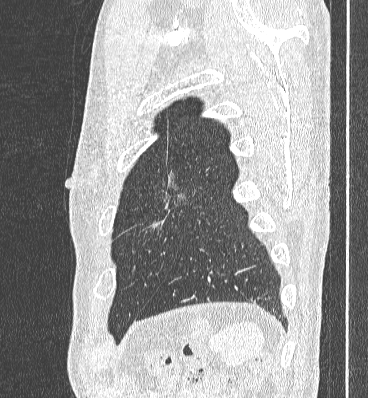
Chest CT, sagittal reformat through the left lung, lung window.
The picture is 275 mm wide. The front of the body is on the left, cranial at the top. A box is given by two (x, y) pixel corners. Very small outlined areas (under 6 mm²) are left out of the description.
Description: This plane shows a lesion in the left lung, surrounded by aerated lung, about 14 by 7 mm. Only the margin of the tumor lies in this plane. Location on the image: (167, 174)-(175, 191).